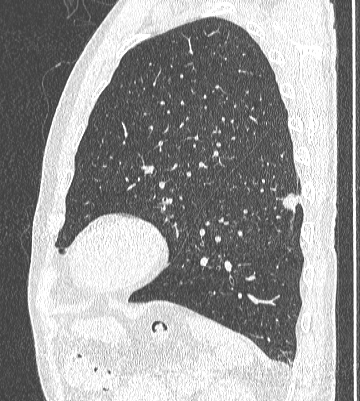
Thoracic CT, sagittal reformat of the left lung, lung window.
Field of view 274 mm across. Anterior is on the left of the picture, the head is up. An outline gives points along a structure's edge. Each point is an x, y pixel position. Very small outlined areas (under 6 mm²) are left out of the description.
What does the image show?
A solid nodule is seen within the mid left lung, toward the back; it measures about 16 x 15 mm here. Suspicious for primary lung cancer.
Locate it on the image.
Its edge follows 289,192 297,193 300,200 300,206 298,208 284,208 283,199 284,196 288,195.